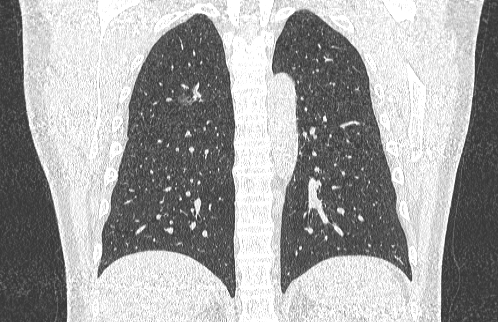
CT of the lungs, coronal reformatted image, lung window settings.
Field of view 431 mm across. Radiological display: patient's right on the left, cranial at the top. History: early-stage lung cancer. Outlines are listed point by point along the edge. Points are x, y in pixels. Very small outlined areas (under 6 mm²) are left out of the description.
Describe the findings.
Nodule in the right lung, surrounded by aerated lung, about 22 by 19 mm in this plane. In keeping with the known early-stage lung cancer.
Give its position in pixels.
Outline: 193,88 197,88 199,94 201,95 202,101 193,106 192,108 190,106 188,106 186,108 182,103 178,101 178,98 183,92 185,92 186,94 187,92 190,92 191,94.